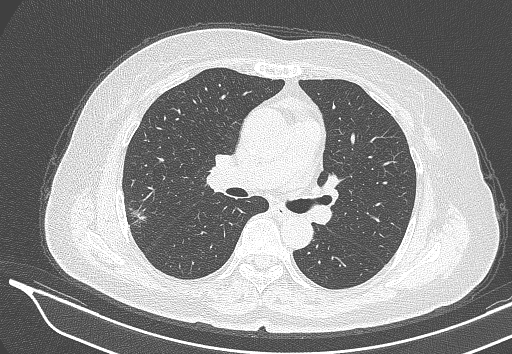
CT of the lungs, transverse slice at the level of the middle lung zones, lung window.
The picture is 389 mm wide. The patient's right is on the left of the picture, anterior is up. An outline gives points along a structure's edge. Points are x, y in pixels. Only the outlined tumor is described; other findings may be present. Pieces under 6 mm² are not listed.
A nodule is seen in the mid right lung, surrounded by aerated lung; it measures about 1.9 x 1.3 cm here. Outline: 130,207 133,209 137,207 143,209 149,215 146,219 148,222 146,224 144,223 136,224 134,222 136,219 135,217 132,216 128,210. Concerning for primary lung cancer.